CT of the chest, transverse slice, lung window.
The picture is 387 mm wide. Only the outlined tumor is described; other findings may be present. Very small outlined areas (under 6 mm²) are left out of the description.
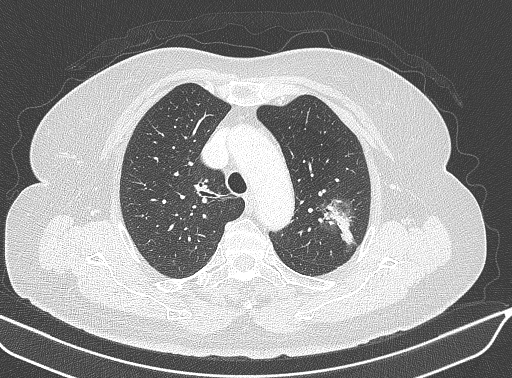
On this image: There is a mass in the upper left lung, surrounded by aerated lung, measuring about 3.0 x 2.9 cm on this slice.
Impression: Concerning for primary lung cancer.